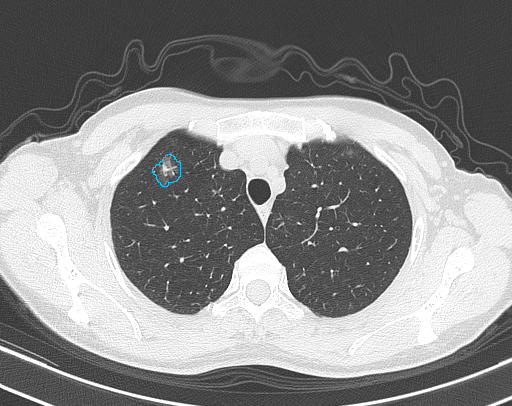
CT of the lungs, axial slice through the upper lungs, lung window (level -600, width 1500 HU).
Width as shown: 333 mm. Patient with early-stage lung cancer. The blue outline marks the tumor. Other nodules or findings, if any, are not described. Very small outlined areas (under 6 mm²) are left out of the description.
On this image: There is a nodule within the upper right lung, with aerated lung around it, anteriorly, measuring about 2.1 x 1.8 cm on this slice.
Conclusion: This is the known early-stage lung cancer.